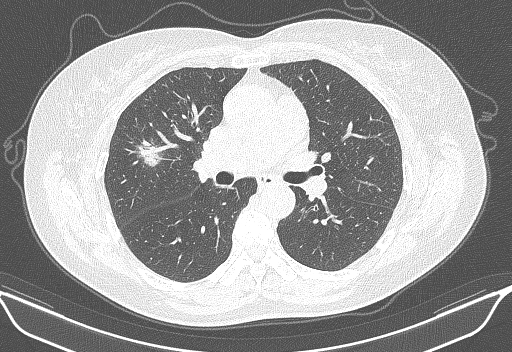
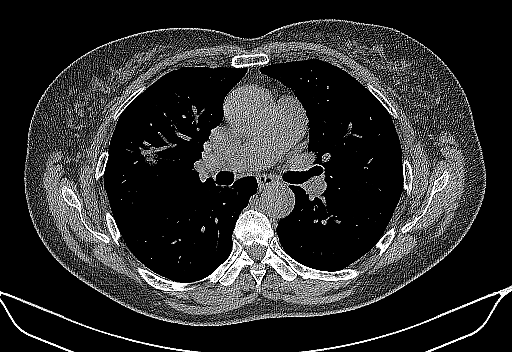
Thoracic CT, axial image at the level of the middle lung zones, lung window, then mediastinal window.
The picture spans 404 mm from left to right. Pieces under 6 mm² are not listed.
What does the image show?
This slice shows a nodule within the mid right lung, with aerated lung around it, about 2.4 x 2.0 cm. Concerning for primary lung cancer.